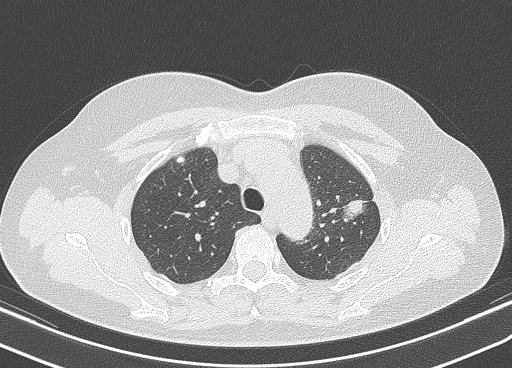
CT of the lungs, transverse slice, lung window.
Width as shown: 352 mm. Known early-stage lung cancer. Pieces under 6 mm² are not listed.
FINDINGS: A lesion is seen in the upper left lung, surrounded by aerated lung; it measures about 21 by 15 mm here.
Impression: In keeping with the known early-stage lung cancer.